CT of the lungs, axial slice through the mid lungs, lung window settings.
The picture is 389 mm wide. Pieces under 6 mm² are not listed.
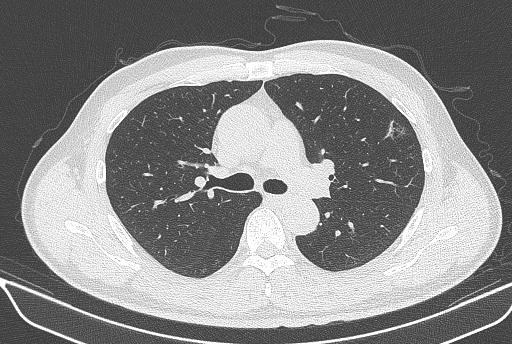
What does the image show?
There is a nodule in the mid left lung, surrounded by aerated lung, toward the front, measuring about 16 x 15 mm on this slice. Primary lung cancer should be considered.